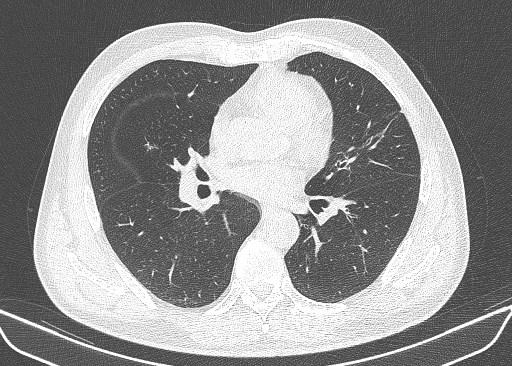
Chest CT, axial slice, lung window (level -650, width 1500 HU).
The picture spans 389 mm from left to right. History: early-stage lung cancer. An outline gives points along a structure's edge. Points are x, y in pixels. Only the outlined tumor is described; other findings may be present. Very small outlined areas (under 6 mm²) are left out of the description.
This slice shows a nodule within the right lung, with aerated lung around it, about 14 by 9 mm. Its edge follows 145,137 150,144 155,144 157,146 157,149 153,149 152,151 146,151 145,149 146,143 144,139. This is the known early-stage lung cancer.